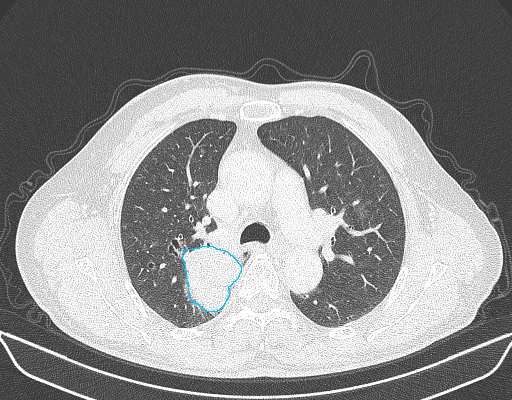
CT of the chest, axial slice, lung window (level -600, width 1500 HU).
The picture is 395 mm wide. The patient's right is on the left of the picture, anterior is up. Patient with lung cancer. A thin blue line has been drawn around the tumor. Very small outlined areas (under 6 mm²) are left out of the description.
Description: This slice shows a solid mass within the right lung, posteriorly, about 5.2 x 4.6 cm.
IMPRESSION: In keeping with the known lung cancer.